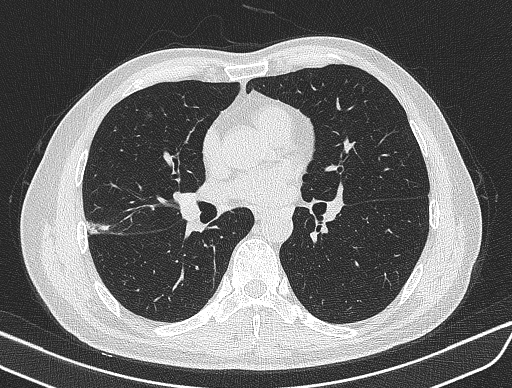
Chest CT, transverse slice through the mid lungs, lung window (level -500, width 1400 HU).
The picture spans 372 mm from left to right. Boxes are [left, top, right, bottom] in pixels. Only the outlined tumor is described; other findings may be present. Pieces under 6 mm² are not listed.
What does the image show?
There is a nodule in the mid right lung, measuring about 5 by 4 mm on this slice. This slice lies near the lower end of the tumor.
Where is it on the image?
It lies within [90, 230, 96, 232].